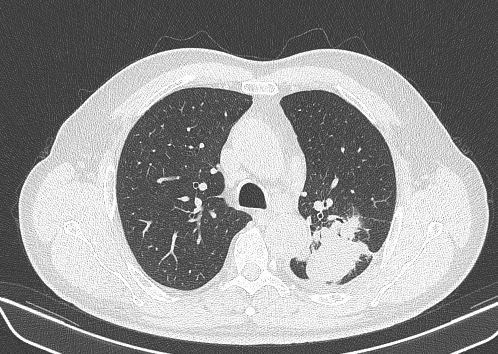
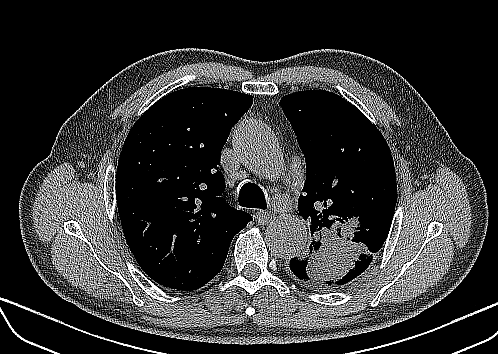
Chest CT, transverse slice, shown in a lung window and a soft-tissue window.
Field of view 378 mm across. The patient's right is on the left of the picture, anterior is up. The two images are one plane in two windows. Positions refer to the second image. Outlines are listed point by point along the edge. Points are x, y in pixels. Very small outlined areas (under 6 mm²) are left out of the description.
FINDINGS: This slice shows a solid mass within the left lung, toward the back, about 58 x 45 mm. It has a median attenuation of about 15 HU. Its outline runs through (351, 217) (357, 218) (359, 222) (349, 219) (346, 226) (358, 232) (355, 234) (355, 241) (365, 242) (366, 257) (356, 260) (341, 280) (313, 280) (306, 269) (308, 259) (312, 255) (310, 235) (322, 226) (337, 225) (340, 219).
IMPRESSION: Primary lung cancer should be considered.